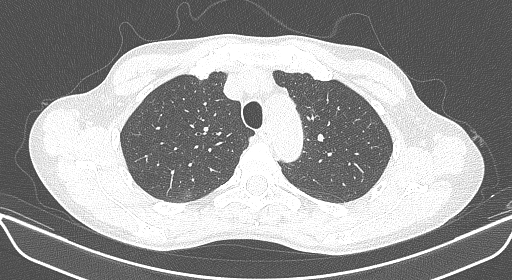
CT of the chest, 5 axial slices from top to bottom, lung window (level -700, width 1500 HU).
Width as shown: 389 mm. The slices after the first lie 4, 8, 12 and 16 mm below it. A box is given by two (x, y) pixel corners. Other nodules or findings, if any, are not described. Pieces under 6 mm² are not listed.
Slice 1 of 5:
This slice shows a nodule within the upper right lung, toward the back, about 12 x 11 mm. The tumor is larger on the slices below. Location on the image: (181, 191)-(194, 202).
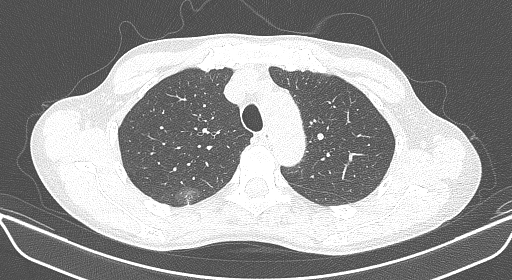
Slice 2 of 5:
The nodule measures about 22 by 14 mm here. Its bounding box is (174, 188)-(201, 204).
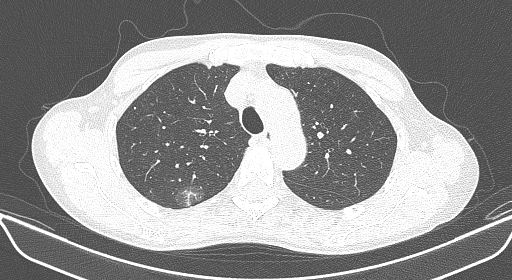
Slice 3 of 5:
There is a nodule within the upper right lung, posteriorly, measuring about 23 by 15 mm on this slice. It lies within (174, 186)-(203, 207).
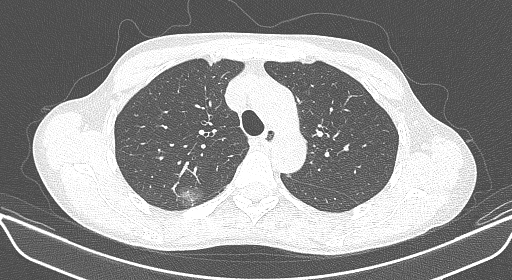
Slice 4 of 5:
It measures about 20 by 17 mm on this slice. Position: (177, 185)-(202, 206).
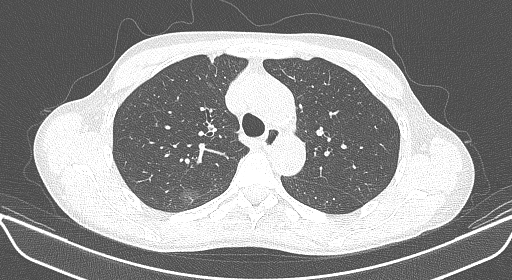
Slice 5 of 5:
A nodule is seen in the upper right lung, surrounded by aerated lung, toward the back; it measures about 1.7 x 1.2 cm here. Location on the image: (180, 190)-(199, 204).
Summary: Nodule measuring 2.3 x 1.5 cm on its widest slice and 21 mm from top to bottom, volume about 3.5 mL. Suspicious for primary lung cancer.